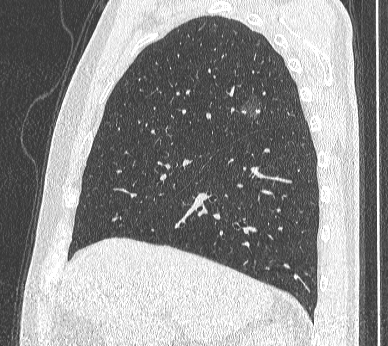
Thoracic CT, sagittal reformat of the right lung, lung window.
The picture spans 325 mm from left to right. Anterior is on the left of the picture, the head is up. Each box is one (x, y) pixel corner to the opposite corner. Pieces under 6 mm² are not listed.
Findings: A pure ground-glass nodule is seen within the right lung, with aerated lung around it, toward the back; it measures about 2.1 x 1.8 cm here. It lies within (240, 100) to (261, 122).
IMPRESSION: Concerning for primary lung cancer.